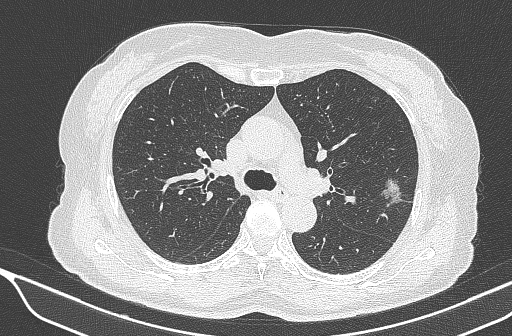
Thoracic CT, axial image, lung window settings.
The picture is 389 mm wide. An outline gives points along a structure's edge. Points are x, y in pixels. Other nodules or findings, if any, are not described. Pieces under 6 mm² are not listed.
Description: This slice shows a nodule in the left lung, surrounded by aerated lung, about 19 x 15 mm. Its outline runs through 389,179 395,180 396,183 401,187 399,198 396,202 391,203 388,203 386,198 381,195 382,191 387,186 386,182.
IMPRESSION: Primary lung cancer should be considered.